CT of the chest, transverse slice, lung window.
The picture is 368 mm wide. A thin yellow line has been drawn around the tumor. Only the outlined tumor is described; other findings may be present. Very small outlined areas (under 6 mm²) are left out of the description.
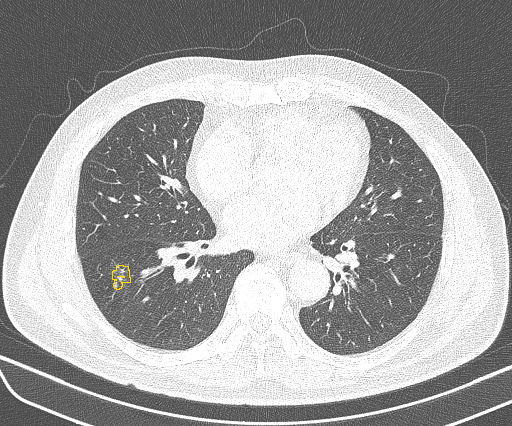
A nodule is seen within the right lung, with aerated lung around it; it measures about 18 by 14 mm here. Suspicious for primary lung cancer.